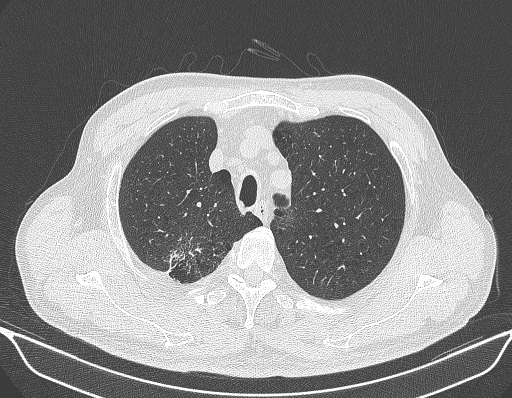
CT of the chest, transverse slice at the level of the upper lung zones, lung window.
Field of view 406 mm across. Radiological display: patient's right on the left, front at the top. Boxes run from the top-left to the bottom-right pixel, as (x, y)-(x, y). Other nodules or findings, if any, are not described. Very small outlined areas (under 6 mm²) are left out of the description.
A lesion is seen within the upper right lung, with aerated lung around it, toward the back; it measures about 4 x 3 mm here. The tumor is larger on the slices below. Its bounding box is (196, 246)-(198, 249).